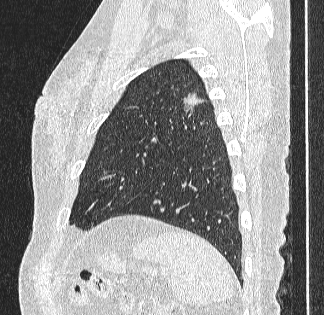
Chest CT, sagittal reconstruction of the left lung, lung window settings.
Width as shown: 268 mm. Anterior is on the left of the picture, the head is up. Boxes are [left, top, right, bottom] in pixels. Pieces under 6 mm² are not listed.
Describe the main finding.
Solid nodule in the left lung, surrounded by aerated lung, about 2.2 x 1.8 cm in this plane. Primary lung cancer should be considered.
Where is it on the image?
Position: [182, 92, 205, 114].